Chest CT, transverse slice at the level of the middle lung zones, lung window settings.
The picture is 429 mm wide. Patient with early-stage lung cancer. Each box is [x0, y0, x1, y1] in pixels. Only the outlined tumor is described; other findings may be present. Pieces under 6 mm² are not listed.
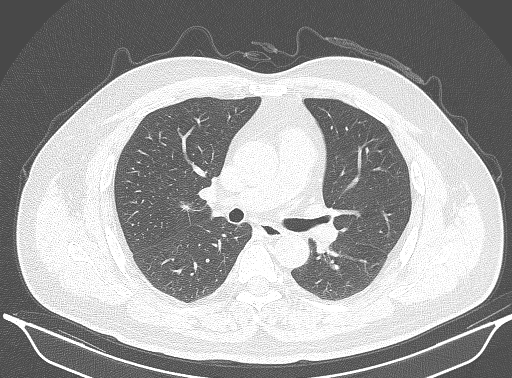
Nodule in the mid right lung, surrounded by aerated lung, about 1.7 x 1.3 cm in this plane. Its bounding box is [177, 200, 196, 214]. In keeping with the known early-stage lung cancer.